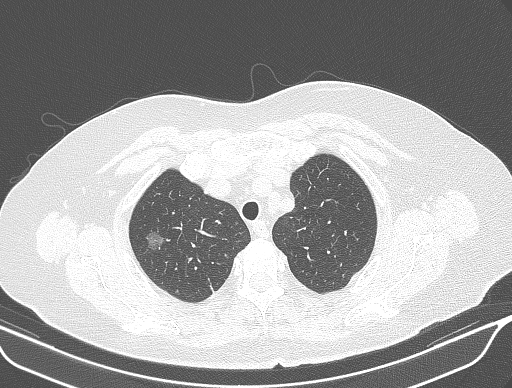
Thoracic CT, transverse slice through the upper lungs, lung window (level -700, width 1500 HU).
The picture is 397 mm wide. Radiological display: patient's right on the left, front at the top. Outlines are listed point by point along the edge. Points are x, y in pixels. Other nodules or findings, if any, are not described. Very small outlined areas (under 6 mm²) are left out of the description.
FINDINGS: This slice shows a ground-glass nodule within the upper right lung, with aerated lung around it, about 1.6 x 1.4 cm. Outline: (153, 232) (156, 232) (161, 235) (164, 240) (164, 243) (161, 248) (155, 251) (150, 248) (147, 240) (147, 236).
Impression: Suspicious for primary lung cancer.